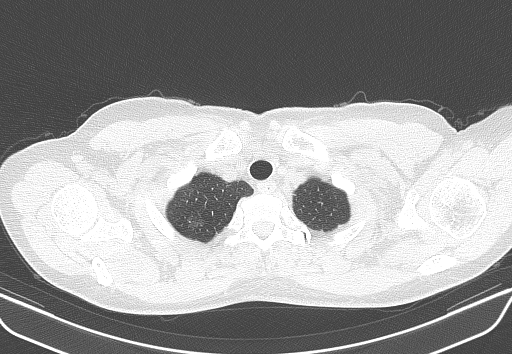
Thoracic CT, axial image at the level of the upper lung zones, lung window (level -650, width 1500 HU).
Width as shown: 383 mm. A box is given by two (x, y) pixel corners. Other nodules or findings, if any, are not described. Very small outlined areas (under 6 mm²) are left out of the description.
FINDINGS: There is a nodule in the upper right lung, surrounded by aerated lung, measuring about 11 x 10 mm on this slice. This slice lies near the upper end of the tumor. It lies within (192, 219)-(204, 229).